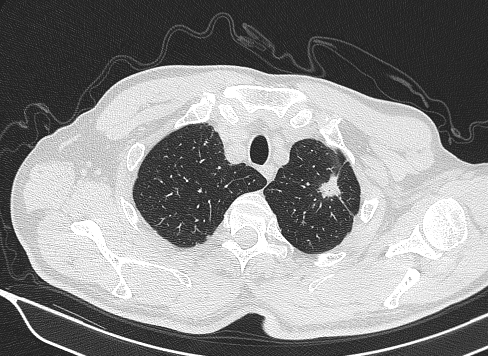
Thoracic CT, axial image, lung window settings.
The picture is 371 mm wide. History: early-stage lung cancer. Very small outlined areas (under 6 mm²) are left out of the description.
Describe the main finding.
This slice shows a solid nodule in the upper left lung, surrounded by aerated lung, about 2.2 x 1.7 cm. This is the known early-stage lung cancer.